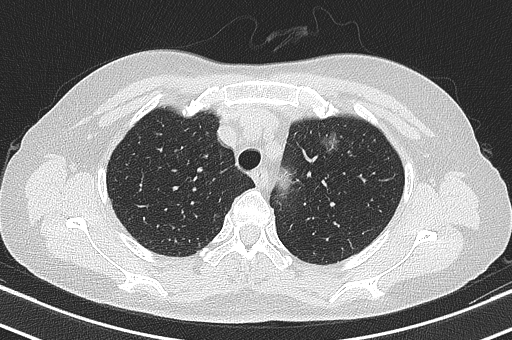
Chest CT, axial slice, lung window (level -500, width 1400 HU).
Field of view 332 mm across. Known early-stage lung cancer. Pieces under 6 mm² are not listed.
This slice shows a nodule within the upper left lung, with aerated lung around it, toward the front, about 16 by 15 mm. This is the known early-stage lung cancer.